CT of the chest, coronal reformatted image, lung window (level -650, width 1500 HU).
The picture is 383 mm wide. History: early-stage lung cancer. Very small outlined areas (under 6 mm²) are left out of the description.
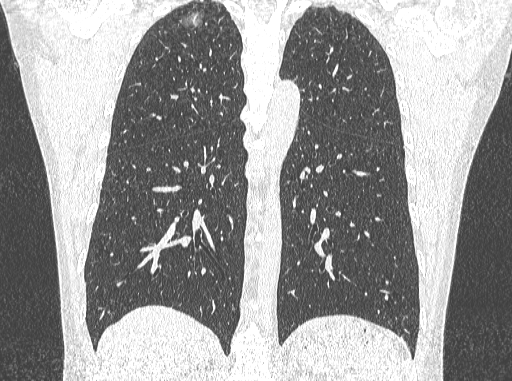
This plane shows a nodule in the upper right lung, surrounded by aerated lung, about 20 x 17 mm. In keeping with the known early-stage lung cancer.